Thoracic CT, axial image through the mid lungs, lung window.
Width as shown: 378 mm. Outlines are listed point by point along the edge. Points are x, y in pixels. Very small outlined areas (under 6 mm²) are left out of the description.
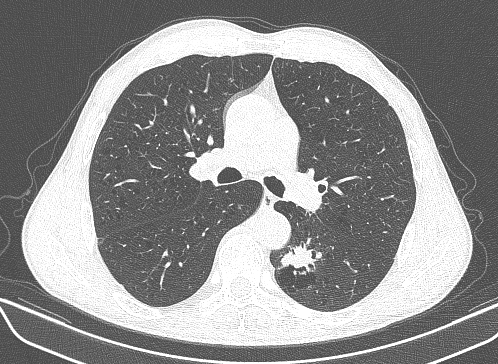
This slice shows a solid nodule within the mid left lung, posteriorly, about 28 by 21 mm. Outline: 300,245 305,245 309,250 314,251 315,250 313,252 315,265 309,269 298,267 294,268 290,264 286,266 283,265 281,262 282,256 290,251 294,246 298,247. Suspicious for primary lung cancer.